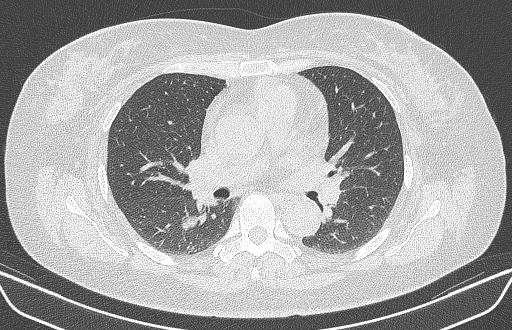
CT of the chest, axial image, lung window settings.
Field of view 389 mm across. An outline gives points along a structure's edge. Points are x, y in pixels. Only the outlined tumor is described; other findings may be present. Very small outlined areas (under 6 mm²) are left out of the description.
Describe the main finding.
Solid nodule in the mid right lung, surrounded by aerated lung, toward the back, about 16 by 12 mm in this plane. Primary lung cancer should be considered.
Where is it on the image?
Outline: 192,214 194,214 197,217 197,220 199,223 186,230 181,229 180,228 181,218 185,216 190,216.